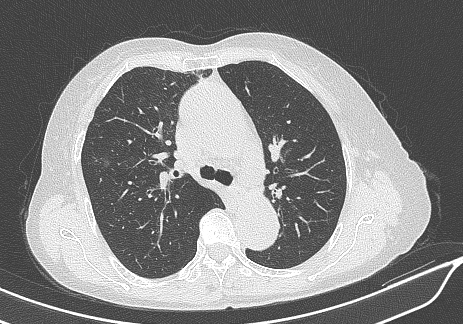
Thoracic CT, 4 axial slices from top to bottom, lung window.
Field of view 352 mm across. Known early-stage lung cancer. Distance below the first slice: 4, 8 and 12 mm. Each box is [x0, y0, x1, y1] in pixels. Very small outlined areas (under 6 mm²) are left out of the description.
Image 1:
Nodule in the right lung, surrounded by aerated lung, about 1.4 x 1.1 cm in this plane. Its bounding box is [91, 155, 107, 168].
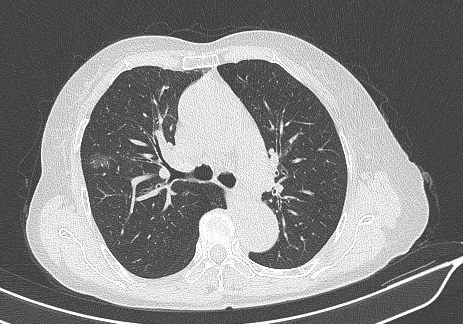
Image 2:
A nodule is seen within the mid right lung, with aerated lung around it; it measures about 15 x 14 mm here.
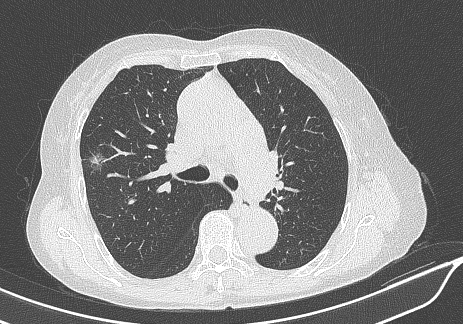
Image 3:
The nodule measures about 16 by 14 mm here.
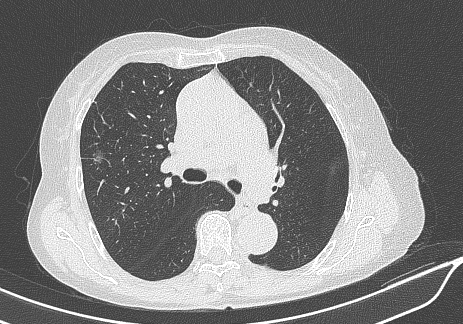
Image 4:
It measures about 1.5 x 1.1 cm on this slice.
Impression: The nodule measures 1.6 x 1.4 cm at its widest and spans 22 mm craniocaudally. In keeping with the known early-stage lung cancer.